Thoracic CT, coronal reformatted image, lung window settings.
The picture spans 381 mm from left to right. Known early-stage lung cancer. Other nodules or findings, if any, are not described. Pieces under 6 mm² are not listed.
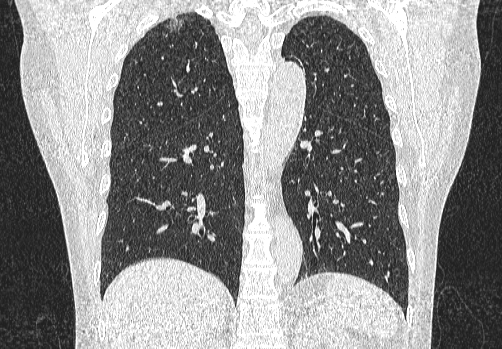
Description: There is a nodule in the upper right lung, measuring about 21 by 17 mm on this plane.
IMPRESSION: In keeping with the known early-stage lung cancer.